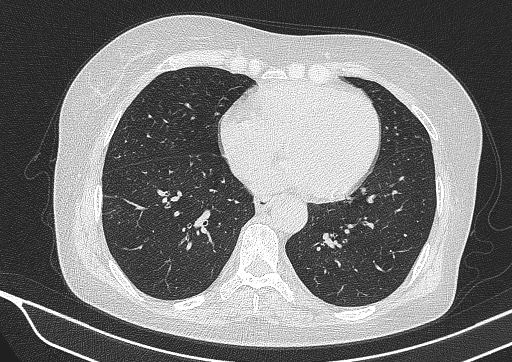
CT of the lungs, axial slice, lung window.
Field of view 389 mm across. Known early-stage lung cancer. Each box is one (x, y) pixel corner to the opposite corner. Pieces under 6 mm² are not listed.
There is a nodule within the lower right lung, with aerated lung around it, measuring about 15 x 12 mm on this slice. The tumor is larger on the slices above. Location on the image: (108, 207) to (126, 219).